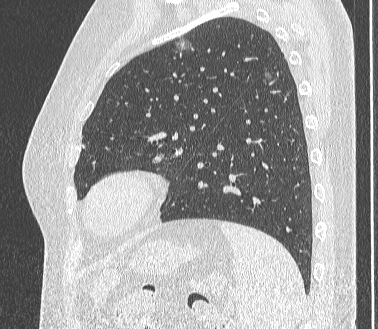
Chest CT, sagittal reformatted image of the left lung, lung window.
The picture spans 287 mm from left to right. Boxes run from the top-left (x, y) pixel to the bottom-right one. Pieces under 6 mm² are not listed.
FINDINGS: There is a nodule within the upper left lung, measuring about 1.5 x 1.4 cm on this plane. Location on the image: (176, 37) to (191, 53).
Conclusion: Concerning for primary lung cancer.